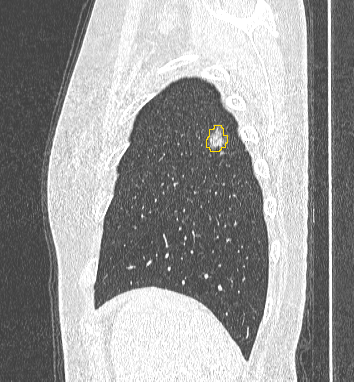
CT of the chest, sagittal reformatted image through the right lung, lung window (level -650, width 1500 HU).
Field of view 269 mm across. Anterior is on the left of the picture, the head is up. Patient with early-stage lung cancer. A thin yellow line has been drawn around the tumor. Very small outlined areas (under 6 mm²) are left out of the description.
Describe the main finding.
A nodule is seen within the mid right lung, with aerated lung around it; it measures about 20 x 15 mm here. This is the known early-stage lung cancer.